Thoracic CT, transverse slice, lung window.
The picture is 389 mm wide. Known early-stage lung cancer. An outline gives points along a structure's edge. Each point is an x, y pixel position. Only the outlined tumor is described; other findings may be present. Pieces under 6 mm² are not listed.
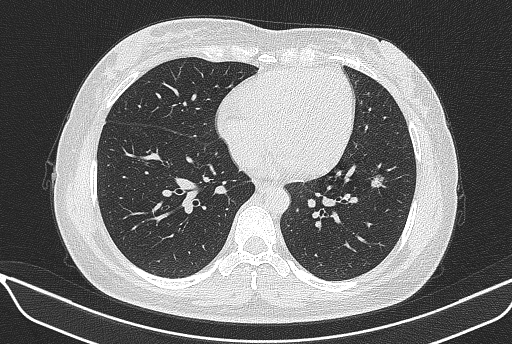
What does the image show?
A nodule is seen within the left lung, with aerated lung around it; it measures about 12 x 11 mm here. In keeping with the known early-stage lung cancer.
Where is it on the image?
Its edge follows 375,175 378,176 380,175 383,178 384,185 380,189 374,187 370,182.